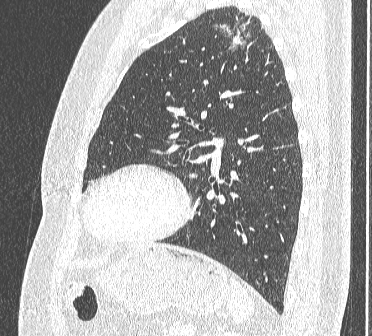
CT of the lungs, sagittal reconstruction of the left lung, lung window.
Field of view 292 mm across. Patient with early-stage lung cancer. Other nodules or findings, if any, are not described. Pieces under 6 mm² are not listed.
- Findings: A mass is seen in the upper left lung, surrounded by aerated lung; it measures about 33 x 28 mm here.
- Impression: This is the known early-stage lung cancer.